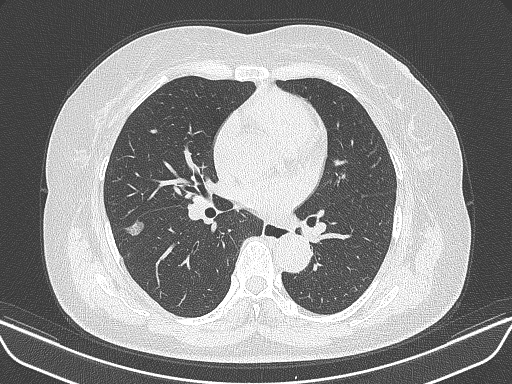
CT of the chest, axial slice through the mid lungs, lung window.
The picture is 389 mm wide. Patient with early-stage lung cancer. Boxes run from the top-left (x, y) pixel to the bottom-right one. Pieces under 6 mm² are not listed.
Description: This slice shows a nodule in the mid right lung, surrounded by aerated lung, about 1.6 x 1.2 cm. Its bounding box is (126, 220) to (145, 235).
Summary: This is the known early-stage lung cancer.